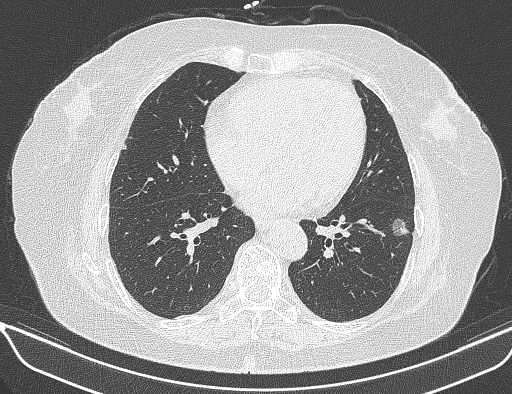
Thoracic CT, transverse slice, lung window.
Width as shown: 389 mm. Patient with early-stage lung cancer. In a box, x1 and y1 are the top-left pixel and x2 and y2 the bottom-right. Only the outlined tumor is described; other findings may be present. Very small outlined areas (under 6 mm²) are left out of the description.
{"findings": "A nodule is seen within the left lung, with aerated lung around it; it measures about 18 x 15 mm here.", "position": "x1=390 y1=217 x2=410 y2=238.", "impression": "In keeping with the known early-stage lung cancer."}